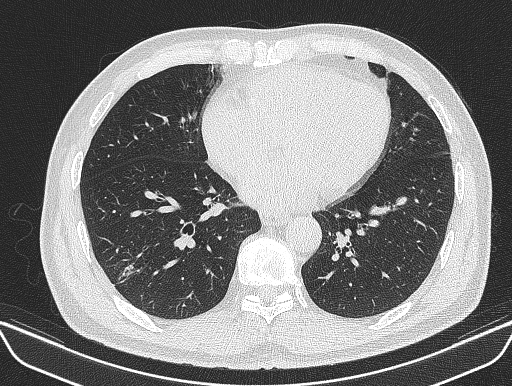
Chest CT, transverse slice at the level of the lower lung zones, lung window settings.
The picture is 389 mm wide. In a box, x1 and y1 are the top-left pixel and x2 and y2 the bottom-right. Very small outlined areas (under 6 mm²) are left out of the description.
On this image: This slice shows a lesion in the lower right lung, surrounded by aerated lung, toward the back, about 15 x 12 mm. This slice lies near the upper end of the tumor. Its bounding box is x1=124 y1=264 x2=141 y2=278.